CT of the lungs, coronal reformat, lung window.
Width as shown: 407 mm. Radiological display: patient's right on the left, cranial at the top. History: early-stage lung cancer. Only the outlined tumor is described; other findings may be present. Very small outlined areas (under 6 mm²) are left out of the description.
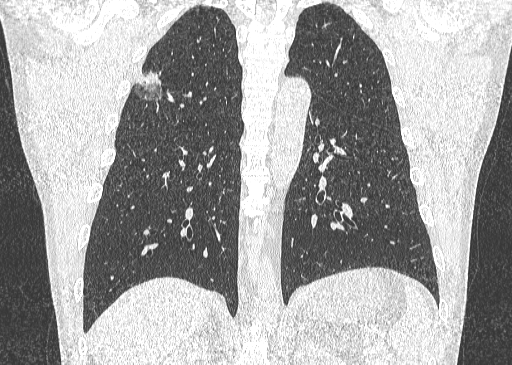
Description: There is a nodule in the upper right lung, measuring about 2.9 x 2.5 cm on this plane.
Conclusion: In keeping with the known early-stage lung cancer.